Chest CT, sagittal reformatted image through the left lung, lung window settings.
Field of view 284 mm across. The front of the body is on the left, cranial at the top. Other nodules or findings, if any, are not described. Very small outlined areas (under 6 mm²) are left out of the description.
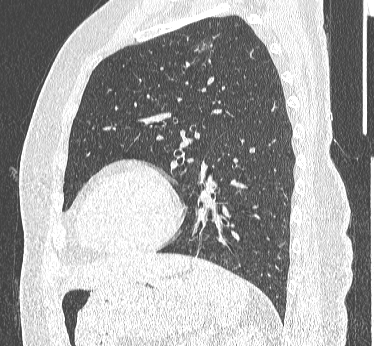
There is a ground-glass nodule within the upper left lung, with aerated lung around it, measuring about 1.7 x 1.5 cm on this plane. Suspicious for primary lung cancer.